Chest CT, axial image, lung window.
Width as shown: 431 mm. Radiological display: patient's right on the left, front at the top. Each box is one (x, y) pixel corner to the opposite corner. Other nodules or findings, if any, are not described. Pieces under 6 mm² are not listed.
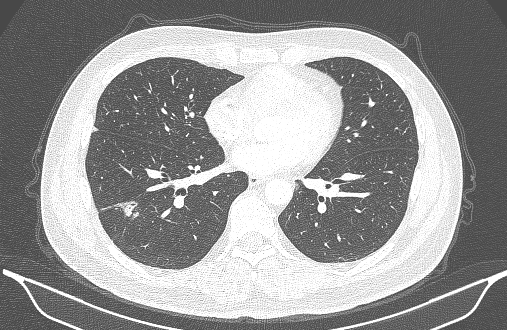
{"findings": "A solid nodule is seen within the right lung, with aerated lung around it, toward the back; it measures about 2.1 x 1.5 cm here.", "position": "Its bounding box is (119, 201) to (140, 221).", "impression": "Concerning for primary lung cancer."}